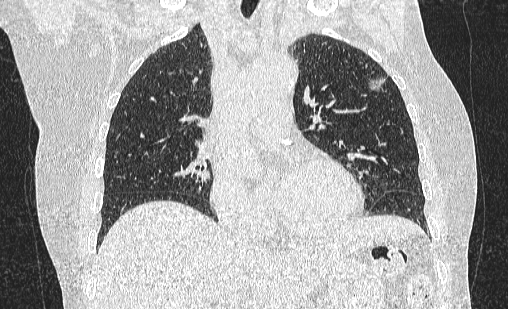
Chest CT, coronal reformatted image, lung window settings.
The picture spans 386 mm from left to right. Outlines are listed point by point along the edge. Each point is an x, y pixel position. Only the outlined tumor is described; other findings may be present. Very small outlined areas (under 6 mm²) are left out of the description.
- Findings: A nodule is seen within the left lung, with aerated lung around it; it measures about 1.6 x 1.3 cm here.
- Position: Its edge follows 381,75 386,75 386,84 384,90 382,90 380,86 378,90 372,89 368,83 373,78 380,78.
- Impression: Suspicious for primary lung cancer.